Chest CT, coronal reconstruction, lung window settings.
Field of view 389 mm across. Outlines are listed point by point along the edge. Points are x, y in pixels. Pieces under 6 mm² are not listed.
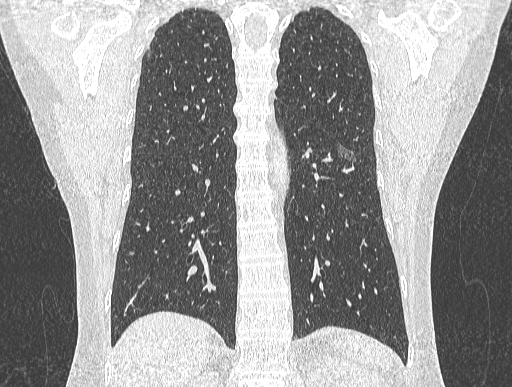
On this image: This plane shows a nodule in the mid left lung, surrounded by aerated lung, about 16 by 12 mm. Its edge follows 340,146 343,147 345,146 348,150 352,150 354,157 353,161 350,158 349,160 344,160 343,157 338,157 338,150.
Impression: Primary lung cancer should be considered.